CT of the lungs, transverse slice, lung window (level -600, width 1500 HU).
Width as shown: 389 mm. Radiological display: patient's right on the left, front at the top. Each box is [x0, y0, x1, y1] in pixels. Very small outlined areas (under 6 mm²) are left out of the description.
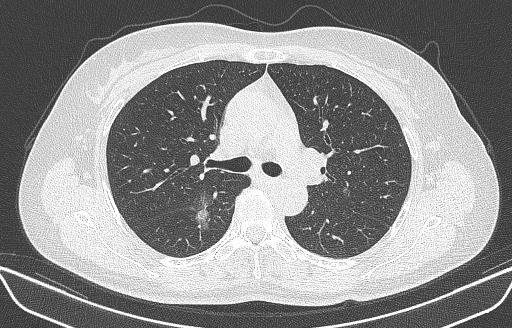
Nodule within the right lung, with aerated lung around it, posteriorly, about 17 by 13 mm in this plane. It lies within [194, 209, 209, 230]. Suspicious for primary lung cancer.